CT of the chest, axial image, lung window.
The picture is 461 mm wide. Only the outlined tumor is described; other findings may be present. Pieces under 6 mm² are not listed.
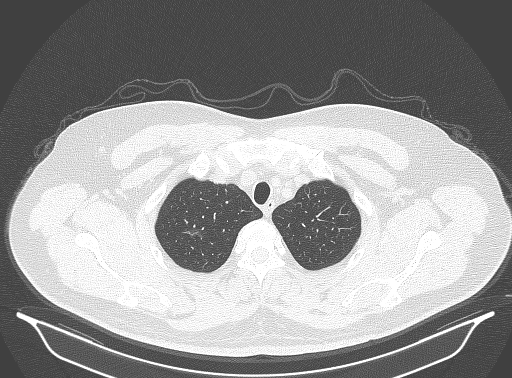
There is a pure ground-glass nodule in the upper right lung, surrounded by aerated lung, measuring about 18 x 12 mm on this slice. Concerning for primary lung cancer.